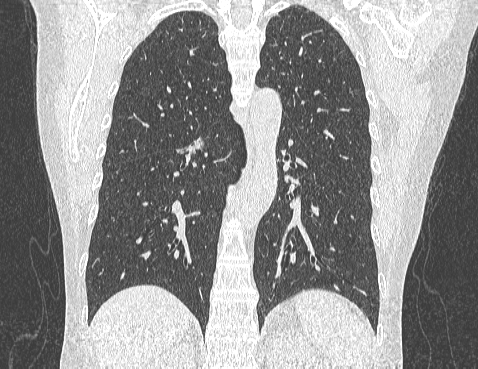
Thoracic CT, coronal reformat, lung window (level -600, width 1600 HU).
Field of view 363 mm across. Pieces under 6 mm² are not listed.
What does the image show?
Nodule in the mid right lung, about 2.3 x 1.3 cm in this plane. Primary lung cancer should be considered.